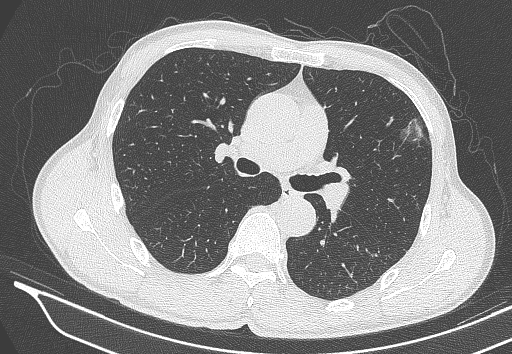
Thoracic CT, axial image through the mid lungs, lung window.
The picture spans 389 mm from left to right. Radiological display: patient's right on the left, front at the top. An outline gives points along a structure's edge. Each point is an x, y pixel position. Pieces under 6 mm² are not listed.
Findings: There is a nodule in the mid left lung, surrounded by aerated lung, measuring about 22 by 17 mm on this slice. Outline: 412,118 415,118 417,120 418,125 423,130 423,133 421,135 422,136 421,139 420,138 418,140 418,143 416,145 409,143 406,145 400,140 401,131 405,124 408,123.
Summary: Concerning for primary lung cancer.